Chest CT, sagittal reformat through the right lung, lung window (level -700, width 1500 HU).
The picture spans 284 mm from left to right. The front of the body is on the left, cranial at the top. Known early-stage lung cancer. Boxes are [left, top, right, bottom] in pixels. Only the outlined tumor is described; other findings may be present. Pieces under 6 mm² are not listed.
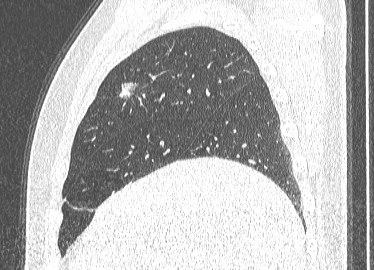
Findings: This plane shows a nodule within the mid right lung, with aerated lung around it, anteriorly, about 20 by 14 mm. Its bounding box is [118, 79, 139, 100].
IMPRESSION: This is the known early-stage lung cancer.